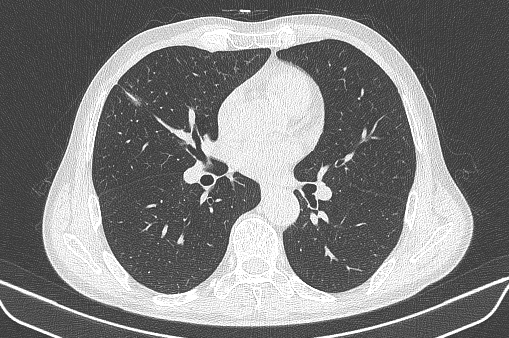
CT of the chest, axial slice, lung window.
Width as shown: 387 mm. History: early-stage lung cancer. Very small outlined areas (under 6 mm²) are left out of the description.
FINDINGS: Nodule in the mid right lung, surrounded by aerated lung, toward the front, about 21 by 12 mm in this plane.
IMPRESSION: In keeping with the known early-stage lung cancer.